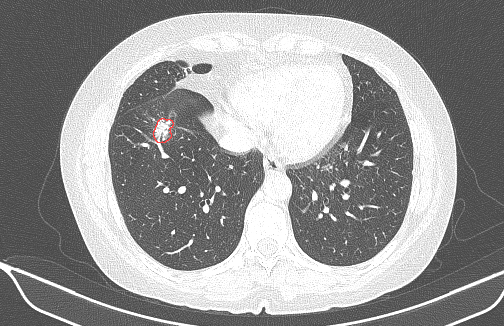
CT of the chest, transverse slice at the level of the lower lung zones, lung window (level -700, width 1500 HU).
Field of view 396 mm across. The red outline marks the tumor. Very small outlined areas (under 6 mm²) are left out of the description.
Findings: A solid nodule is seen within the lower right lung, with aerated lung around it; it measures about 20 by 15 mm here.
IMPRESSION: Primary lung cancer should be considered.